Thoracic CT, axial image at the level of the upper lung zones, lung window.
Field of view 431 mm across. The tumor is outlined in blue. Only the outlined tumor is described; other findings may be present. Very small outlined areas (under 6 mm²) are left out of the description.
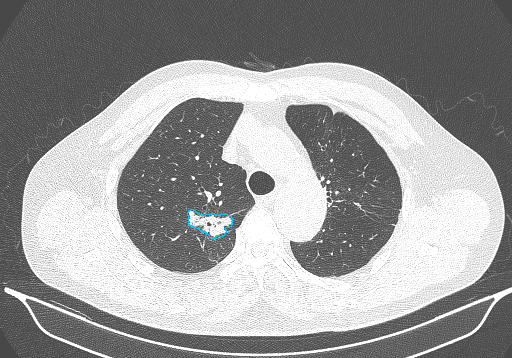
- Findings: This slice shows a mass within the upper right lung, about 38 by 21 mm.
- Impression: Suspicious for primary lung cancer.